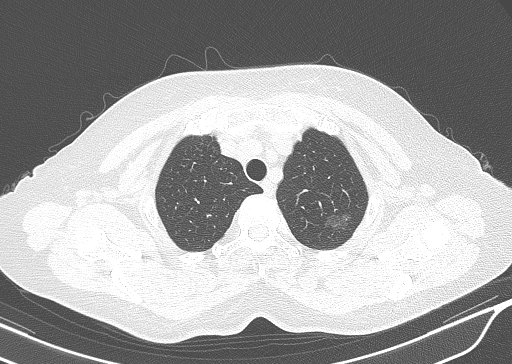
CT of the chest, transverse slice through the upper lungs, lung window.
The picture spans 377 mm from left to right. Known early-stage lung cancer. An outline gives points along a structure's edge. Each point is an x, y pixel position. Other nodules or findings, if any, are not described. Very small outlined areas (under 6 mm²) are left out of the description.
{"findings": "A ground-glass nodule is seen within the upper left lung, with aerated lung around it, posteriorly; it measures about 2.1 x 1.4 cm here.", "position": "Its edge follows 336,213 342,213 344,215 349,213 353,217 353,219 342,229 335,229 333,227 328,226 326,224 326,221 329,219 328,218 329,214 332,214 334,217.", "impression": "In keeping with the known early-stage lung cancer."}